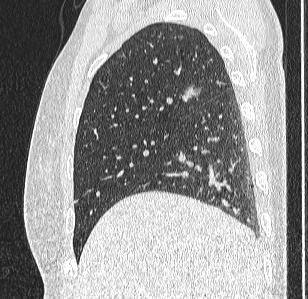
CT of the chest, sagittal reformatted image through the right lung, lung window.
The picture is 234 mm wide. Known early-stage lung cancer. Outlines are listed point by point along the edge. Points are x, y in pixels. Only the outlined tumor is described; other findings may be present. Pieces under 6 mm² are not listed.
Description: A nodule is seen in the mid right lung, surrounded by aerated lung, posteriorly; it measures about 14 x 12 mm here. Its outline runs through 193,83 195,84 197,88 199,88 200,92 198,96 189,96 186,99 184,90 185,88 188,88.
Summary: This is the known early-stage lung cancer.